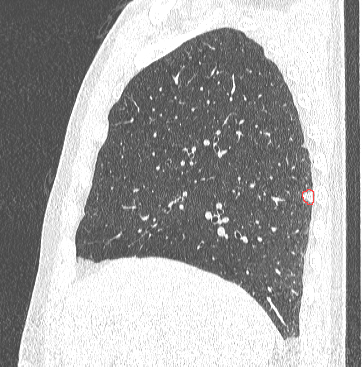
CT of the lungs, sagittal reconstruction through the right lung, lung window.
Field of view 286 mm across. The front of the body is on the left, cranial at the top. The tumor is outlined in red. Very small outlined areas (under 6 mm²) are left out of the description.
Description: This plane shows a solid nodule in the right lung, posteriorly, about 11 x 8 mm.
Summary: Primary lung cancer should be considered.